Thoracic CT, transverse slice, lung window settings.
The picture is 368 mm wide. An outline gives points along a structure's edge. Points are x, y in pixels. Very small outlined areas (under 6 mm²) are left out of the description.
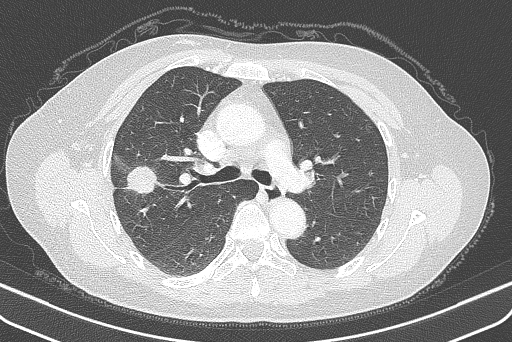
On this image: Solid nodule in the right lung, surrounded by aerated lung, about 24 by 20 mm in this plane. Outline: 140,166 150,167 157,175 155,180 157,185 151,191 137,192 132,189 130,190 127,187 128,174 130,173 131,170.
Impression: Concerning for primary lung cancer.